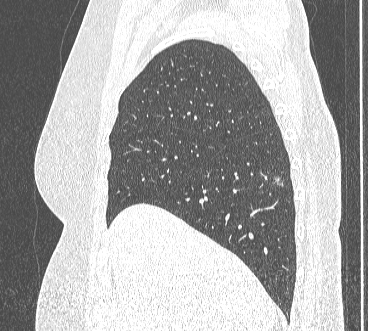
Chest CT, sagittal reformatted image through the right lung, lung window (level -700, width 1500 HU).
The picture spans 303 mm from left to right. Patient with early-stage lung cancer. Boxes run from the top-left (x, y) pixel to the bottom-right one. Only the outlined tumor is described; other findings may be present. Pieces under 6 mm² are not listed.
FINDINGS: There is a nodule within the right lung, with aerated lung around it, posteriorly, measuring about 11 x 9 mm on this plane. Position: (269, 176) to (280, 186).
Summary: This is the known early-stage lung cancer.